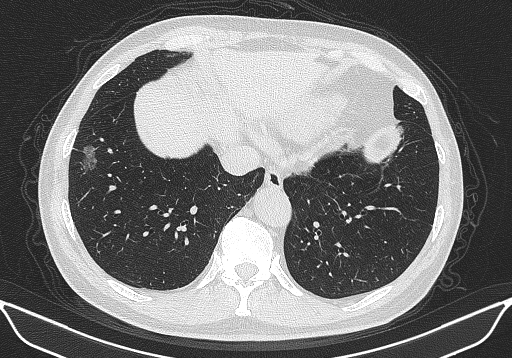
CT of the lungs, axial image at the level of the lower lung zones, lung window settings.
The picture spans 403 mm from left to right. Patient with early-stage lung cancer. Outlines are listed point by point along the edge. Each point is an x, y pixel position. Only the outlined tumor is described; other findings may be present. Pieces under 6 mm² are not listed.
- Findings: Nodule in the lower right lung, surrounded by aerated lung, about 21 by 16 mm in this plane.
- Position: Its outline runs through (84, 146) (93, 146) (96, 149) (95, 151) (96, 159) (95, 160) (97, 161) (98, 164) (95, 168) (90, 171) (81, 167) (83, 165) (80, 163) (80, 158) (82, 156) (81, 154) (84, 151) (82, 148).
- Impression: This is the known early-stage lung cancer.